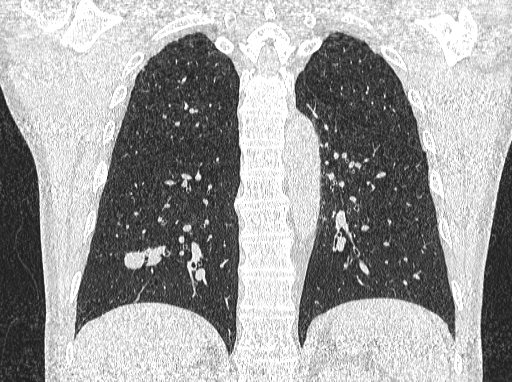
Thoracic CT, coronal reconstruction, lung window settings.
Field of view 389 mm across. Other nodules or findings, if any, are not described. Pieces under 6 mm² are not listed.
{"findings": "Mass in the lower right lung, surrounded by aerated lung, about 30 x 20 mm in this plane.", "impression": "Suspicious for primary lung cancer."}